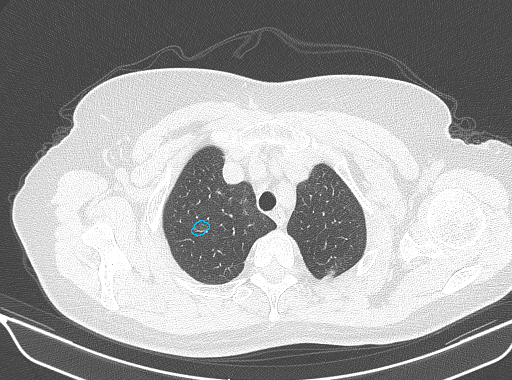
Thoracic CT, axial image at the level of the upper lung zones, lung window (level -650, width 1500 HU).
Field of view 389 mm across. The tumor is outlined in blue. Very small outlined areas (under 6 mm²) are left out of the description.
On this image: This slice shows a nodule in the upper right lung, surrounded by aerated lung, about 14 by 10 mm.
IMPRESSION: Concerning for primary lung cancer.